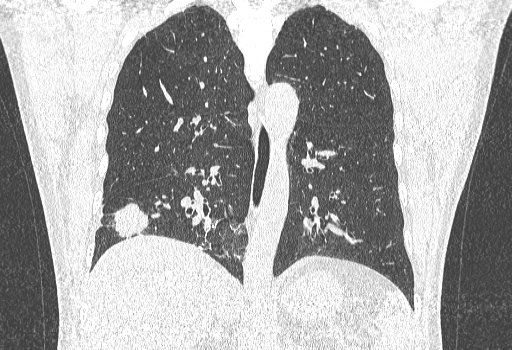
Chest CT, coronal reformat, lung window settings.
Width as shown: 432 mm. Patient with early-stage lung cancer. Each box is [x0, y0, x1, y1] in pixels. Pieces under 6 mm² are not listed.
Findings: This plane shows a solid mass within the lower right lung, about 32 by 30 mm. Position: [114, 204, 147, 238].
Summary: This is the known early-stage lung cancer.